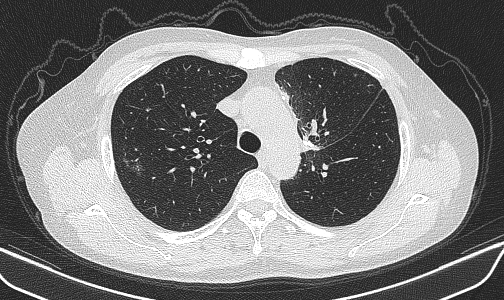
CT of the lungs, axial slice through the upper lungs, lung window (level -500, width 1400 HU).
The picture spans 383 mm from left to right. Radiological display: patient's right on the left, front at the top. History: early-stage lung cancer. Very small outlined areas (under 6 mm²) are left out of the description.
{"findings": "There is a nodule within the upper right lung, with aerated lung around it, measuring about 2.1 x 1.2 cm on this slice.", "impression": "This is the known early-stage lung cancer."}